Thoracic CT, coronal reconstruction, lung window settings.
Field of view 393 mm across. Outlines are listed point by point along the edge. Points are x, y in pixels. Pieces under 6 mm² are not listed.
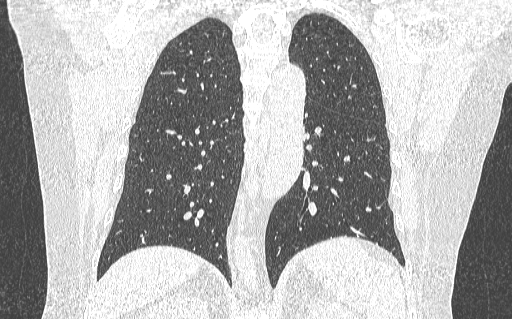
On this image: There is a nodule within the upper right lung, with aerated lung around it, measuring about 8 x 7 mm on this plane. Outline: 182,73 185,73 184,81 181,81 181,79 178,78 178,74 181,76.
Summary: Suspicious for primary lung cancer.